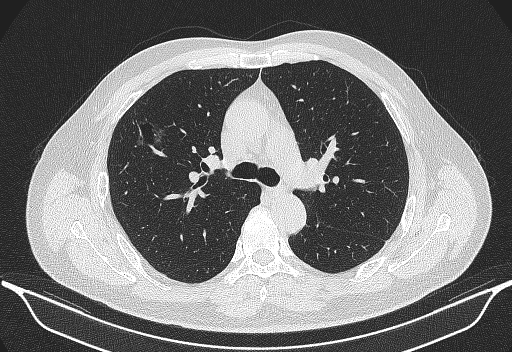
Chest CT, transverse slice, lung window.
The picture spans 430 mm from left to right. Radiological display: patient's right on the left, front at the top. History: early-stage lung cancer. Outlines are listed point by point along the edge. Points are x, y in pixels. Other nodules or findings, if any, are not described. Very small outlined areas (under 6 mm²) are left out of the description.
- Findings: This slice shows a lesion within the right lung, with aerated lung around it, about 25 by 22 mm.
- Position: Its outline runs through (143, 121) (152, 122) (154, 129) (160, 130) (160, 133) (163, 139) (160, 142) (158, 141) (156, 143) (155, 147) (151, 146) (152, 141) (149, 139) (143, 144) (138, 143) (139, 142) (137, 139) (138, 137) (137, 134) (139, 128) (138, 126).
- Impression: In keeping with the known early-stage lung cancer.